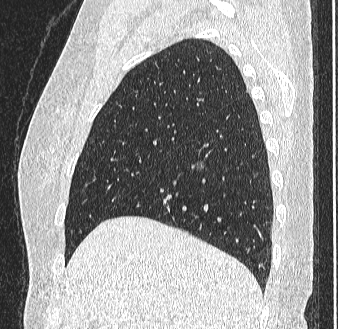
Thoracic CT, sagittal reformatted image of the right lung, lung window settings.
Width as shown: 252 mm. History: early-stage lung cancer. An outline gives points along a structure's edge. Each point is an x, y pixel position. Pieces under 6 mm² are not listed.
This plane shows a nodule in the right lung, surrounded by aerated lung, about 10 x 9 mm. This plane passes near the tumor's edge. Its edge follows 197,160 204,161 205,163 204,171 197,170 196,166.